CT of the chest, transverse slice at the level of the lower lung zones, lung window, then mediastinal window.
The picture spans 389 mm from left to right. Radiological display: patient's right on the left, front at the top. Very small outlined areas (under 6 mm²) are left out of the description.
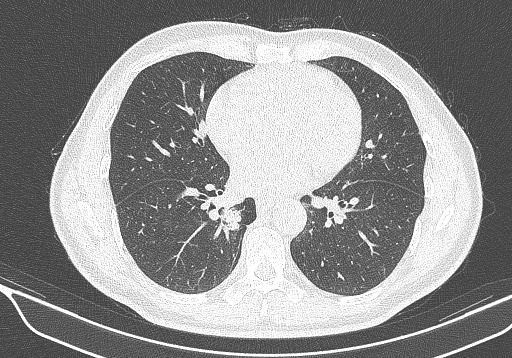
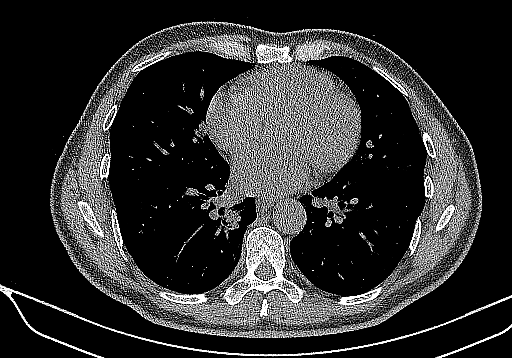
Description: This slice shows a nodule within the lower right lung, about 22 by 19 mm.
Summary: Concerning for primary lung cancer.